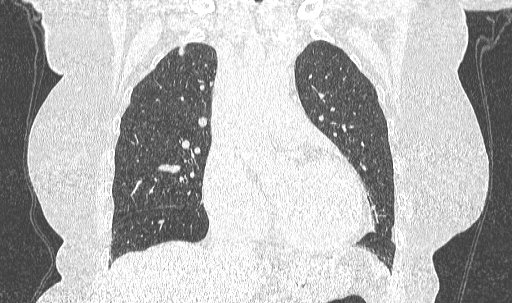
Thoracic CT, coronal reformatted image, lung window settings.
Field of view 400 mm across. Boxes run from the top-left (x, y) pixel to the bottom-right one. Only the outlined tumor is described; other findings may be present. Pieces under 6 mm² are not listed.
Description: Nodule within the upper right lung, about 10 by 7 mm in this plane. Its bounding box is (177, 47) to (186, 55).
Impression: Suspicious for primary lung cancer.